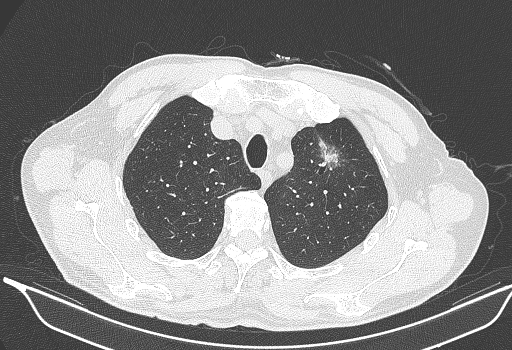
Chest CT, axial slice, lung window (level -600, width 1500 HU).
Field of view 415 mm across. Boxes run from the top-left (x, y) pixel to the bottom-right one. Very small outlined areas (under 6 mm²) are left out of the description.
FINDINGS: Nodule within the upper left lung, with aerated lung around it, about 23 by 16 mm in this plane. Position: (321, 143) to (340, 170).
IMPRESSION: Suspicious for primary lung cancer.